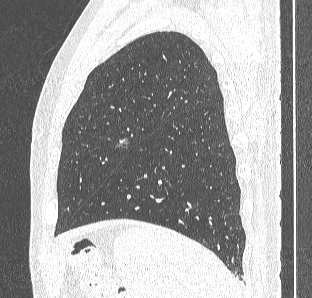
CT of the lungs, sagittal reconstruction through the right lung, lung window.
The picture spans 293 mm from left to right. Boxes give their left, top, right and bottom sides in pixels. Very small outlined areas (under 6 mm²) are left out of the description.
- Findings: There is a pure ground-glass nodule in the mid right lung, surrounded by aerated lung, measuring about 14 by 9 mm on this plane.
- Position: left=121, top=136, right=129, bottom=148.
- Impression: Suspicious for primary lung cancer.